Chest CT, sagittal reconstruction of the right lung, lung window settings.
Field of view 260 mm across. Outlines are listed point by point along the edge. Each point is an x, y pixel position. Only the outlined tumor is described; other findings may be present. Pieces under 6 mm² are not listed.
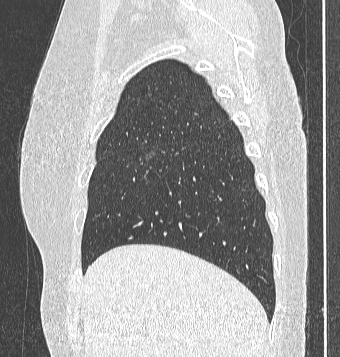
A nodule is seen in the mid right lung, surrounded by aerated lung; it measures about 19 x 12 mm here. Outline: 150,150 153,150 153,160 152,158 147,159 150,165 148,169 145,169 143,166 136,166 134,163 136,159 139,157 144,157 146,159 147,154. Primary lung cancer should be considered.